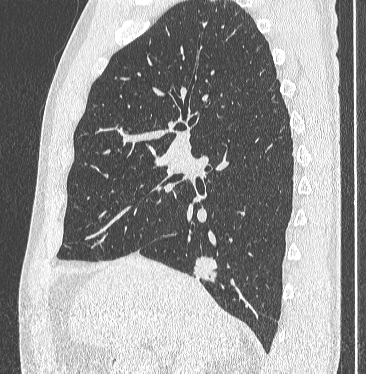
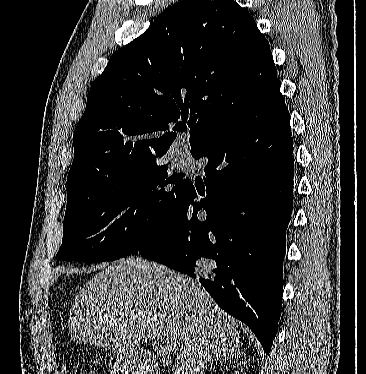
CT of the chest, sagittal reconstruction of the right lung, lung window, then mediastinal window.
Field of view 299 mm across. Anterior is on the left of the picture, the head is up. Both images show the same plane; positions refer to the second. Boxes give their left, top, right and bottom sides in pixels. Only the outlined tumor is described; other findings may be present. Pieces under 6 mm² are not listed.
A solid lesion is seen within the lower right lung, with aerated lung around it; it measures about 27 x 22 mm here. Its bounding box is left=192, top=252, right=218, bottom=283. Suspicious for primary lung cancer.